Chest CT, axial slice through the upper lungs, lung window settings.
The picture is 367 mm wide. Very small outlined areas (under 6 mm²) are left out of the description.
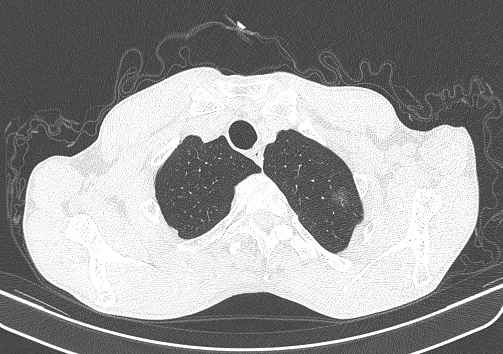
On this image: Nodule within the upper left lung, with aerated lung around it, about 1.6 x 1.3 cm in this plane.
Impression: Suspicious for primary lung cancer.